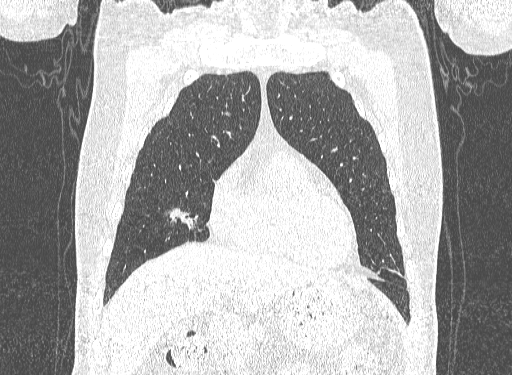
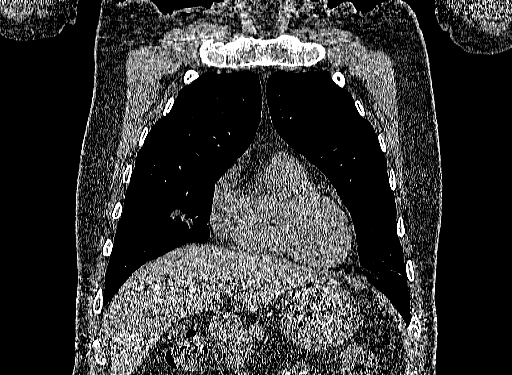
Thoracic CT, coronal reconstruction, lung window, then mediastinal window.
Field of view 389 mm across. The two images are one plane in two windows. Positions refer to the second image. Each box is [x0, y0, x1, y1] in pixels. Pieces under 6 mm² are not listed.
The outlined tumor is cut in two separate parts on this plane. The tumor lies within the right lung, with aerated lung around it. Part 1 measures about 1.7 x 1.5 cm. Part 2 measures about 5 x 2 mm. Part 1. Its bounding box is [168, 205, 189, 223]. Part 2. Position: [190, 216, 193, 220]. Primary lung cancer should be considered.